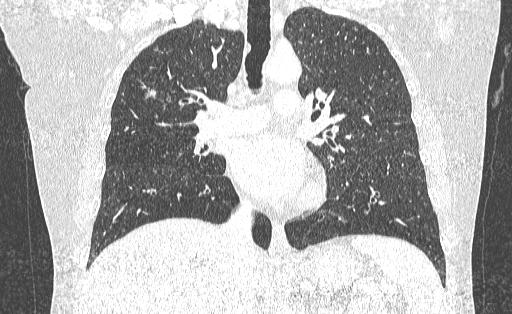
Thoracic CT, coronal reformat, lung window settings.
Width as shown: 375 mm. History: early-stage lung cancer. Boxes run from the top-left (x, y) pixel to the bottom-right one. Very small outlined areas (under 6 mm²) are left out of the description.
Findings: There is a nodule within the right lung, with aerated lung around it, measuring about 14 by 10 mm on this plane. It lies within (146, 86) to (159, 101).
IMPRESSION: In keeping with the known early-stage lung cancer.